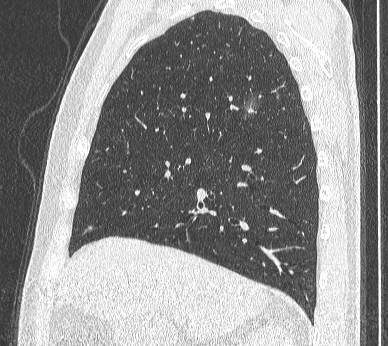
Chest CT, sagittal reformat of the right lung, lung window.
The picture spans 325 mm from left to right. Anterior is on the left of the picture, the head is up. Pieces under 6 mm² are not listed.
On this image: A ground-glass nodule is seen within the right lung, with aerated lung around it, toward the back; it measures about 2.2 x 1.9 cm here.
IMPRESSION: Primary lung cancer should be considered.